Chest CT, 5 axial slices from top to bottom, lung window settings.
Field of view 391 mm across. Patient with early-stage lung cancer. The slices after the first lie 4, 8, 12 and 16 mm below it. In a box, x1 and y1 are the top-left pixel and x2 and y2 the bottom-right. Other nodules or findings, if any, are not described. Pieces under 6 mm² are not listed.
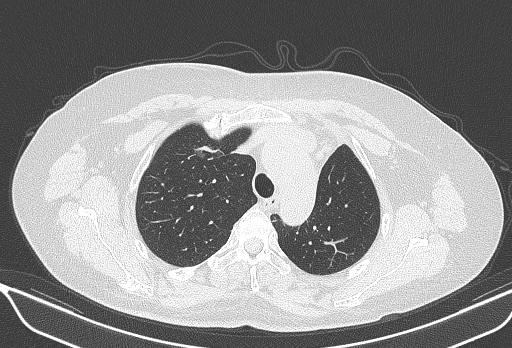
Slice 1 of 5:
This slice shows a nodule within the upper right lung, with aerated lung around it, anteriorly, about 1.3 x 1.1 cm. The tumor is larger on the slices below. Position: x1=195 y1=146 x2=210 y2=159.
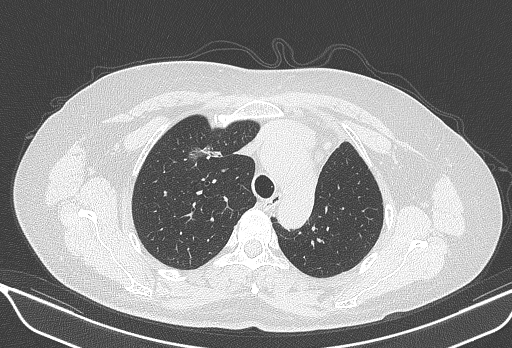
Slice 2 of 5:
At this level it is about 2.1 x 1.7 cm. Position: x1=188 y1=146 x2=212 y2=165.
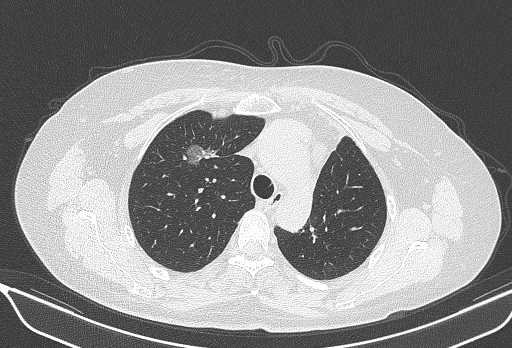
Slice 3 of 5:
This slice shows a nodule in the upper right lung, anteriorly, about 25 x 18 mm. Location on the image: x1=185 y1=144 x2=216 y2=164.
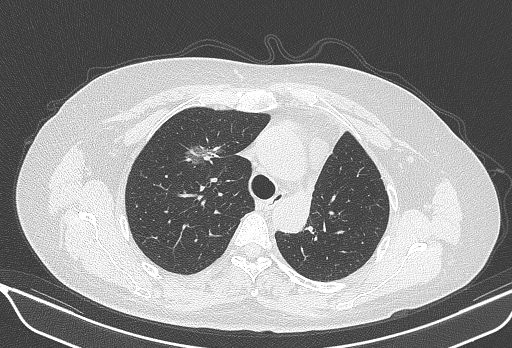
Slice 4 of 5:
A nodule is seen in the upper right lung, surrounded by aerated lung, anteriorly; it measures about 25 x 16 mm here. Location on the image: x1=183 y1=144 x2=214 y2=165.
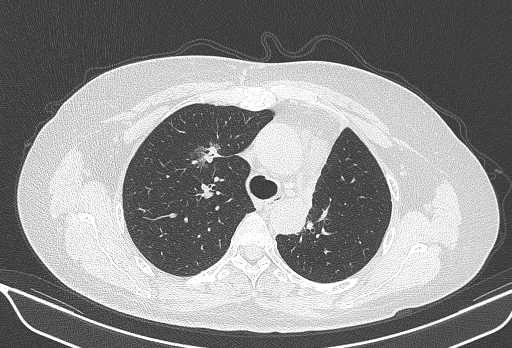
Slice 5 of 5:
A nodule is seen within the upper right lung, anteriorly; it measures about 26 by 19 mm here. Location on the image: x1=188 y1=141 x2=219 y2=168.
Summary: The nodule measures 26 by 19 mm at its widest and spans 24 mm craniocaudally. In keeping with the known early-stage lung cancer.